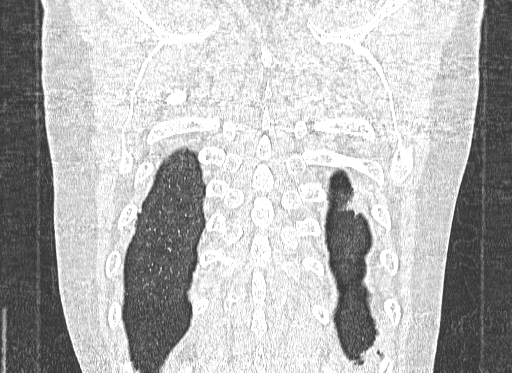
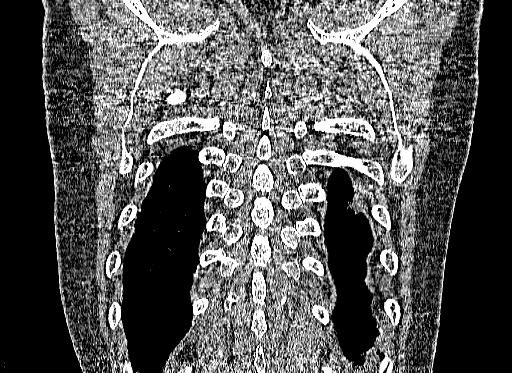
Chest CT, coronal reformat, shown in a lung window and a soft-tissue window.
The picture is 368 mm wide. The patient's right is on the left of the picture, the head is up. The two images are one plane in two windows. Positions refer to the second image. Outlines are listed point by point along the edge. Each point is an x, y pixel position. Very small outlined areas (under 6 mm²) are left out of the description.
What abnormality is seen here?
This plane shows a lesion within the mid left lung, about 21 by 12 mm. Only the margin of the tumor lies in this plane.
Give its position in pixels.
Outline: 359,179 362,179 363,185 368,189 368,191 366,189 362,192 363,195 367,196 367,199 366,201 361,201 360,204 358,203 357,199 356,206 354,206 352,196 355,194 356,185 358,184.